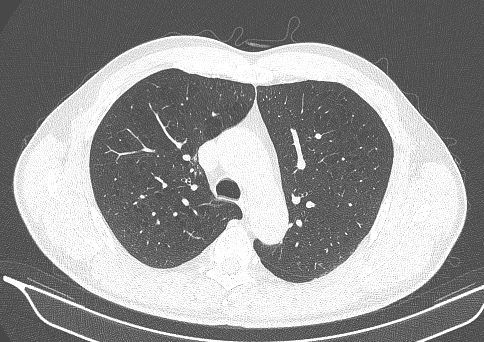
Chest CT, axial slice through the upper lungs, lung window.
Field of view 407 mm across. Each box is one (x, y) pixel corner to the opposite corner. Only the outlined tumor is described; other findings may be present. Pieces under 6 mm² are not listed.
- Findings: Nodule within the upper right lung, about 9 x 6 mm in this plane. The tumor is larger on the slices above.
- Position: It lies within (191, 168) to (201, 173).